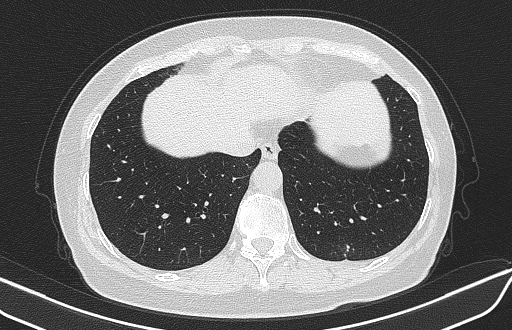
CT of the chest, axial image through the lower lungs, lung window.
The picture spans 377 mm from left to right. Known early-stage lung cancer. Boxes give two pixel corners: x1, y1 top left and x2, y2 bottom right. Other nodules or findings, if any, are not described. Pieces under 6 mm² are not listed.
Description: This slice shows a nodule in the lower left lung, surrounded by aerated lung, posteriorly, about 5 by 5 mm. This slice lies near the lower end of the tumor. It lies within x1=346 y1=246 x2=351 y2=251.